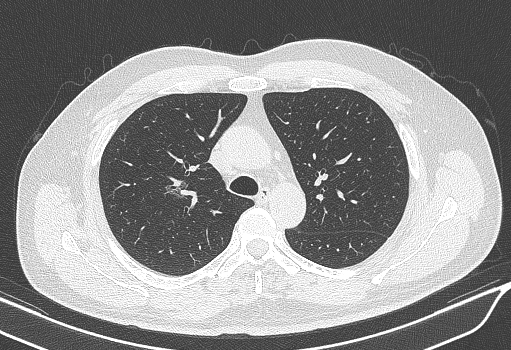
CT of the lungs, transverse slice, lung window (level -600, width 1500 HU).
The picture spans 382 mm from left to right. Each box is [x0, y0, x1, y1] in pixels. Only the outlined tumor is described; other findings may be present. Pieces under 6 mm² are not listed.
- Findings: This slice shows a nodule within the right lung, with aerated lung around it, about 1.8 x 1.5 cm.
- Position: Its bounding box is [166, 180, 188, 198].
- Impression: Suspicious for primary lung cancer.